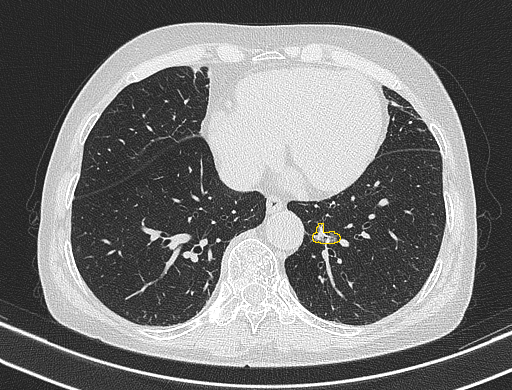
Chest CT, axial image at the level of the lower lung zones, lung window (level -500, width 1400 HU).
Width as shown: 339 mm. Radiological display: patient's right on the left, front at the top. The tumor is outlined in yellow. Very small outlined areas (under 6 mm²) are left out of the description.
- Findings: This slice shows a nodule within the lower left lung, with aerated lung around it, about 18 x 13 mm.
- Impression: Concerning for primary lung cancer.